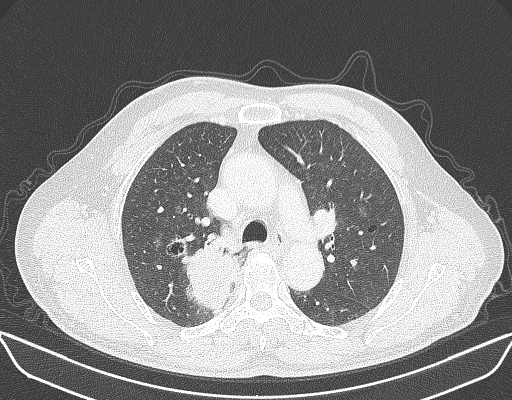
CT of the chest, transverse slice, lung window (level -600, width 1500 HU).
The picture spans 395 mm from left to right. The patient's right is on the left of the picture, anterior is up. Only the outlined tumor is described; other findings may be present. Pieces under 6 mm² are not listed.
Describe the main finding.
A solid mass is seen in the right lung, toward the back; it measures about 4.9 x 4.2 cm here. Concerning for primary lung cancer.